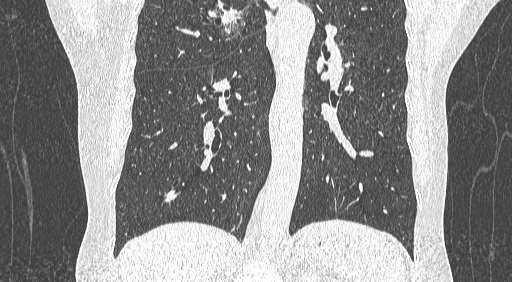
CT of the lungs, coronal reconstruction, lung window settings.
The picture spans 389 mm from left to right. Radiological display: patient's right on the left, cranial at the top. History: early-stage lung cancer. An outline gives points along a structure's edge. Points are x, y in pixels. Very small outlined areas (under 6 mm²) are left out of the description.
{"findings": "Mass within the right lung, about 34 x 32 mm in this plane.", "position": "220,0 223,1 224,12 231,12 235,7 240,12 244,7 248,8 246,17 241,19 246,25 240,28 238,40 227,37 219,27 213,27 210,23 220,17 219,13 215,12 215,4.", "impression": "This is the known early-stage lung cancer."}